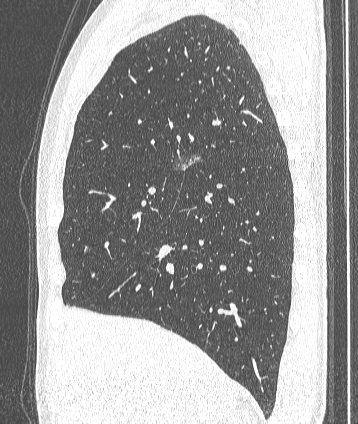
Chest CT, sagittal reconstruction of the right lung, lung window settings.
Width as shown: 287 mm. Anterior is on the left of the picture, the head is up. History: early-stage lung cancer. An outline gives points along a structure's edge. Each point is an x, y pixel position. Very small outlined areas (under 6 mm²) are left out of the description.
{"findings": "There is a lesion within the mid right lung, with aerated lung around it, measuring about 28 by 14 mm on this plane.", "position": "Its outline runs through 193,154 195,156 196,154 198,156 202,156 203,160 198,161 196,165 191,165 190,167 186,168 185,170 172,170 171,166 174,157 192,156.", "impression": "This is the known early-stage lung cancer."}